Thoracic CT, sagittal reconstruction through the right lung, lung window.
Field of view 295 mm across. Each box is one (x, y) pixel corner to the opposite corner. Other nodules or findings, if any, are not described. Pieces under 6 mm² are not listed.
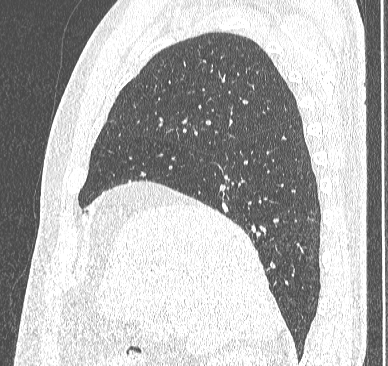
{"findings": "There is a nodule in the mid right lung, surrounded by aerated lung, measuring about 6 by 3 mm on this plane. This plane passes near the tumor's edge.", "position": "Its bounding box is (193, 124) to (196, 131)."}